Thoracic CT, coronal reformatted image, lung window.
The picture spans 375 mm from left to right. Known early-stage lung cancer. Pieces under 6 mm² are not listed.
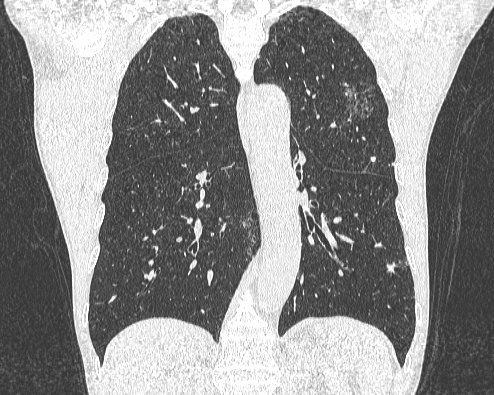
A mass is seen within the upper left lung, with aerated lung around it; it measures about 32 by 24 mm here. This is the known early-stage lung cancer.